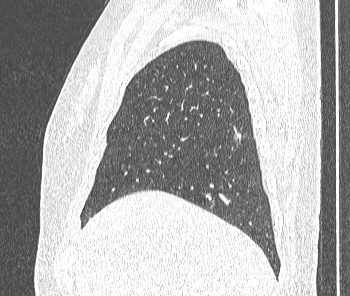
Chest CT, sagittal reformat of the right lung, lung window (level -700, width 1500 HU).
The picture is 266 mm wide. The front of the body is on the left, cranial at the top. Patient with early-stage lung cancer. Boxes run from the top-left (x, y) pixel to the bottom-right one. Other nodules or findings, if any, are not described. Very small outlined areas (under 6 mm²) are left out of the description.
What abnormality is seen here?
There is a nodule within the mid right lung, with aerated lung around it, posteriorly, measuring about 10 x 9 mm on this plane. This plane passes near the tumor's edge.
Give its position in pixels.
Position: (232, 130) to (243, 141).